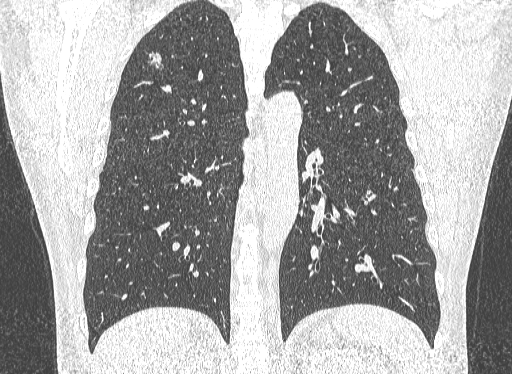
Thoracic CT, coronal reformatted image, lung window (level -650, width 1500 HU).
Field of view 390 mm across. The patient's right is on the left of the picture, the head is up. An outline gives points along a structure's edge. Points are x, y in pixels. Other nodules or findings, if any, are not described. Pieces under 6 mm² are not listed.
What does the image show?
This plane shows a nodule within the upper right lung, with aerated lung around it, about 18 by 14 mm. Suspicious for primary lung cancer.
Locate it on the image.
Its outline runs through 151,51 158,51 158,53 162,55 164,63 162,71 154,70 153,67 149,66 149,54 151,53.